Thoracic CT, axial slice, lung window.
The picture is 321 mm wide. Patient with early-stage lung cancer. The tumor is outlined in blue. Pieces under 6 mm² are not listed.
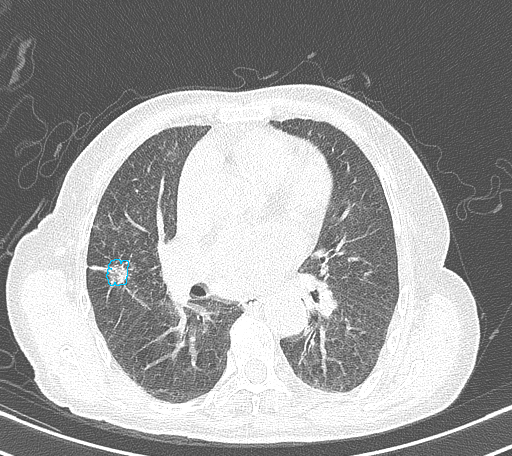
Nodule within the mid right lung, with aerated lung around it, about 18 by 15 mm in this plane. This is the known early-stage lung cancer.